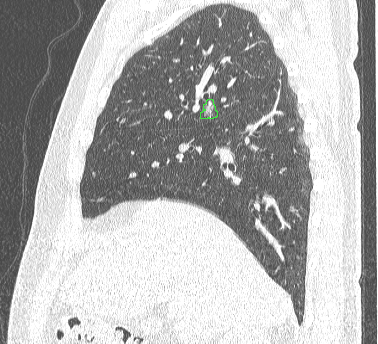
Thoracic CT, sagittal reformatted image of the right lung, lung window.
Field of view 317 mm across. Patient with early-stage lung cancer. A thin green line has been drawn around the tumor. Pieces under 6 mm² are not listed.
On this image: Nodule within the right lung, with aerated lung around it, about 1.7 x 1.4 cm in this plane.
IMPRESSION: In keeping with the known early-stage lung cancer.